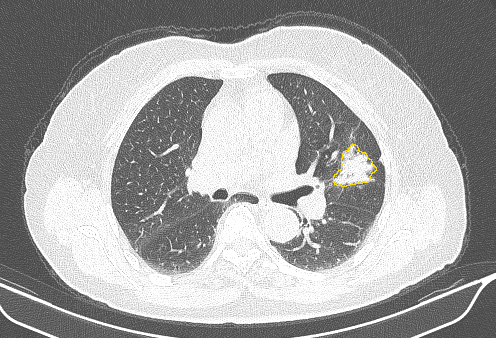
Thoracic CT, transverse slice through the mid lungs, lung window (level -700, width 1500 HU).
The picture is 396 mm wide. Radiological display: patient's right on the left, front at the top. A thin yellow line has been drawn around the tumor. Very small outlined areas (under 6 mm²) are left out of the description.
- Findings: This slice shows a solid mass in the mid left lung, surrounded by aerated lung, about 3.5 x 3.1 cm.
- Impression: Concerning for primary lung cancer.